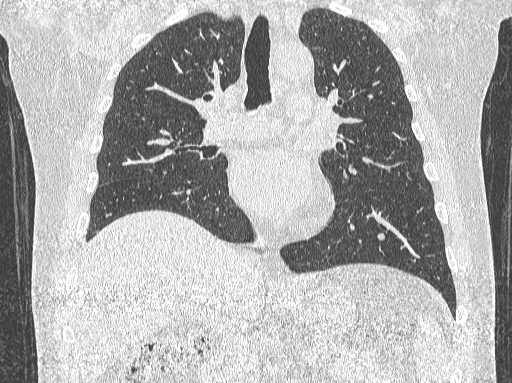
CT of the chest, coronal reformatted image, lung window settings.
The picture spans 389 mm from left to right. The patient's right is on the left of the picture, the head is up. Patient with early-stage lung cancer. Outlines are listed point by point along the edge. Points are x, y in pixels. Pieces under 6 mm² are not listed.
This plane shows a nodule within the upper right lung, about 11 by 7 mm. Only the margin of the tumor lies in this plane. Outline: (219, 58) (224, 59) (224, 65) (220, 65) (218, 69) (215, 69) (214, 63) (217, 64).